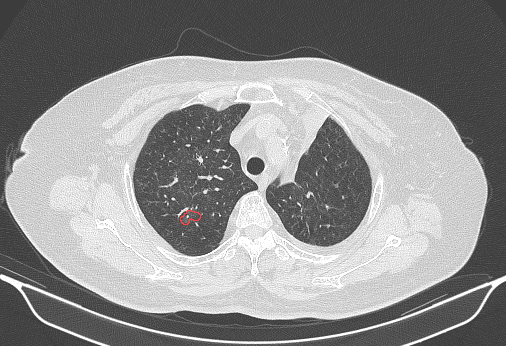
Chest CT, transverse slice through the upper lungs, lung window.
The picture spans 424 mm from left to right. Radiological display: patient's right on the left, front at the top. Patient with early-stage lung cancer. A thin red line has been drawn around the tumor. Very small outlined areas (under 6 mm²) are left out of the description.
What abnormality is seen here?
This slice shows a nodule within the upper right lung, with aerated lung around it, posteriorly, about 16 x 10 mm. The tumor is larger on the slices above.